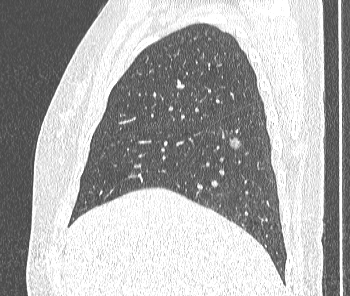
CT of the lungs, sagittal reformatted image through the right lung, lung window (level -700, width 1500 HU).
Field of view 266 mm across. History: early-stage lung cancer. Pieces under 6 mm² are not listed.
Findings: There is a nodule in the mid right lung, surrounded by aerated lung, posteriorly, measuring about 1.7 x 1.5 cm on this plane.
IMPRESSION: In keeping with the known early-stage lung cancer.